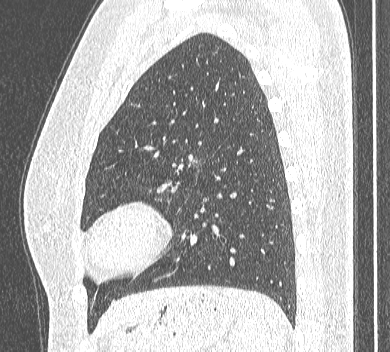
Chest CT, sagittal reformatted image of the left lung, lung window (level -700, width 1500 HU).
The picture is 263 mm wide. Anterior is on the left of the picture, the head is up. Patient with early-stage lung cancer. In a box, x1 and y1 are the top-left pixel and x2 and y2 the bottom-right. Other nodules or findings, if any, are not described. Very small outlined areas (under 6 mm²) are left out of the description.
- Findings: A nodule is seen within the mid left lung, with aerated lung around it; it measures about 11 x 8 mm here.
- Position: It lies within x1=188 y1=157 x2=202 y2=165.
- Impression: This is the known early-stage lung cancer.